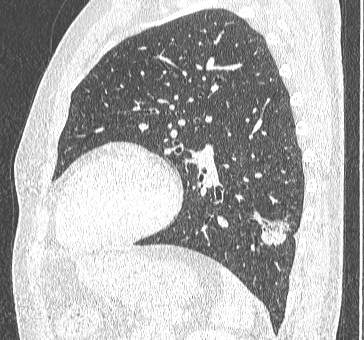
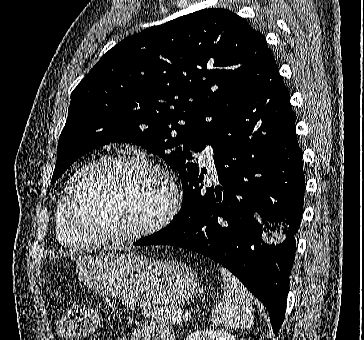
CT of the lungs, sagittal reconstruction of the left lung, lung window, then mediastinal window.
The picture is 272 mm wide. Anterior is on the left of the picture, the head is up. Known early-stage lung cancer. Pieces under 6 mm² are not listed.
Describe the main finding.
A lesion is seen within the lower left lung, with aerated lung around it, toward the back; it measures about 30 x 24 mm here. This is the known early-stage lung cancer.